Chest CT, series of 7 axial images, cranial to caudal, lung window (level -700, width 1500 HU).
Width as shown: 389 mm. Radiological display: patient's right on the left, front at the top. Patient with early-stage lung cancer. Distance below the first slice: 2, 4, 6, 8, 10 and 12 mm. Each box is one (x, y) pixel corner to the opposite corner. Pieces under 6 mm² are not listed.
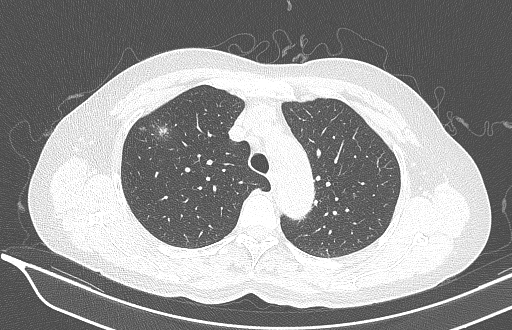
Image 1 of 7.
There is a nodule in the upper right lung, surrounded by aerated lung, toward the front, measuring about 11 x 11 mm on this slice. Its bounding box is (154, 125) to (167, 137).
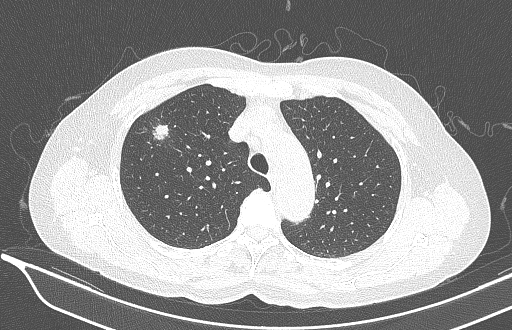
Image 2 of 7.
The solid nodule measures about 1.4 x 1.3 cm here. Its bounding box is (153, 124) to (168, 141).
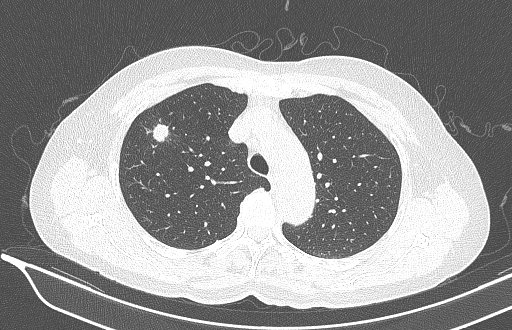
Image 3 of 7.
The solid nodule measures about 16 by 15 mm here. It lies within (153, 124) to (170, 142).
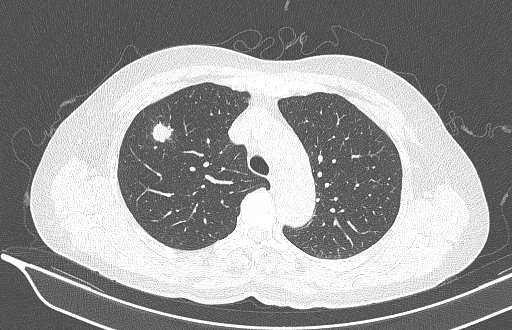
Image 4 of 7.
It measures about 17 by 16 mm on this slice. Its bounding box is (152, 123) to (171, 143).
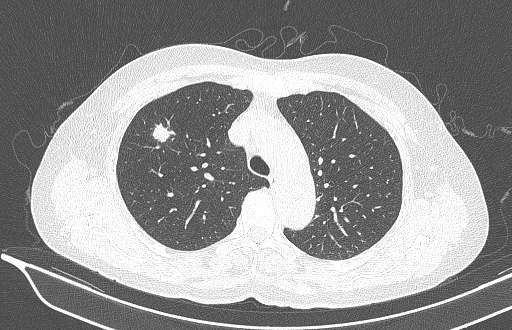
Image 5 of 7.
The solid nodule measures about 1.6 x 1.4 cm here. Position: (153, 124) to (170, 142).
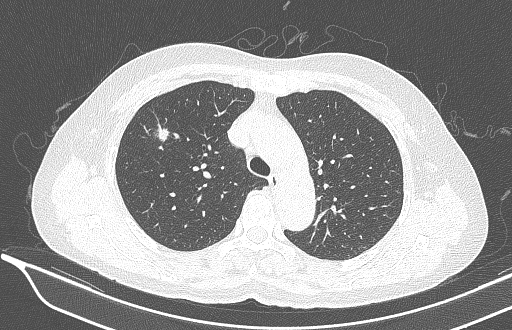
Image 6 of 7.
At this level it is about 13 by 11 mm. Position: (155, 126) to (168, 140).
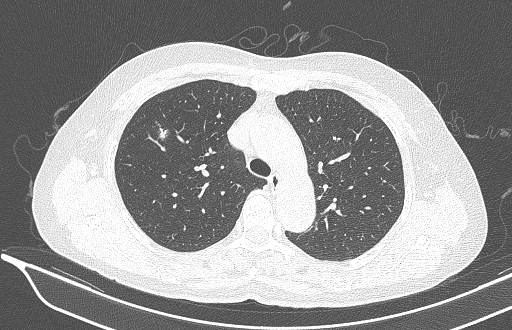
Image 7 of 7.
It measures about 10 by 9 mm on this slice. Position: (158, 127) to (169, 139).
Conclusion: Solid nodule measuring 17 by 16 mm on its widest slice and 15 mm from top to bottom, volume about 1.7 mL. This is the known early-stage lung cancer.